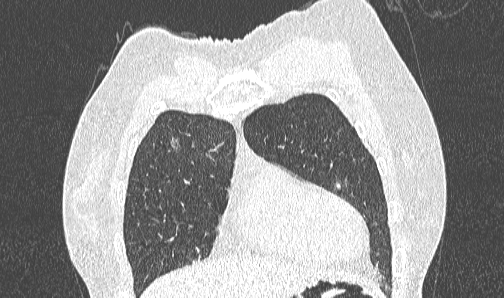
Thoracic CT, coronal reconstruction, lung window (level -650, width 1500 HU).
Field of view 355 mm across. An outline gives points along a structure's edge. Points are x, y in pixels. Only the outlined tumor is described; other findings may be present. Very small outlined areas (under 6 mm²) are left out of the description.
This plane shows a nodule in the mid right lung, surrounded by aerated lung, about 13 x 9 mm. Its edge follows (172, 135) (178, 136) (178, 144) (180, 146) (179, 151) (176, 151) (169, 144) (169, 140). Primary lung cancer should be considered.